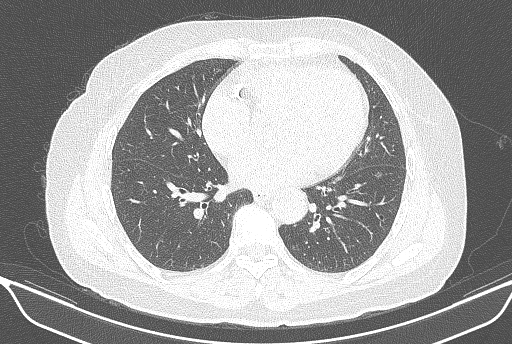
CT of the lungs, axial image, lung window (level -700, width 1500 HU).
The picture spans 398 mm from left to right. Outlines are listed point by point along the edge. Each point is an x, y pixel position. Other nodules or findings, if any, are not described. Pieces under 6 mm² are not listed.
{"findings": "A nodule is seen within the right lung, with aerated lung around it; it measures about 9 x 6 mm here. This slice lies near the lower end of the tumor.", "position": "Its edge follows 135,153 138,153 138,156 141,158 138,157 136,159 135,157 134,159 131,159 131,156 132,155 134,156."}